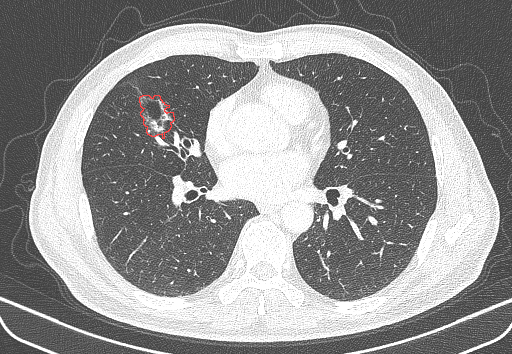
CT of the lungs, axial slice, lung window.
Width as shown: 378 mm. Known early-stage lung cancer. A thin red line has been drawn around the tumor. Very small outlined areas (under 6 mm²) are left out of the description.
{"findings": "Mass in the right lung, surrounded by aerated lung, anteriorly, about 3.4 x 2.3 cm in this plane.", "impression": "This is the known early-stage lung cancer."}